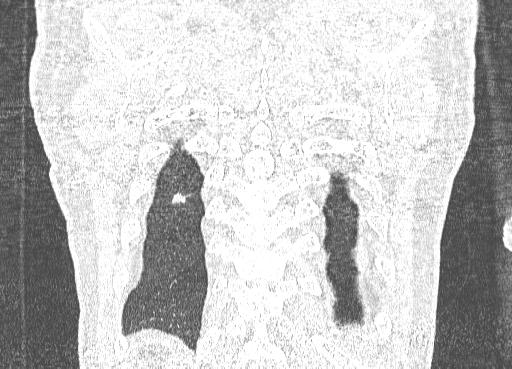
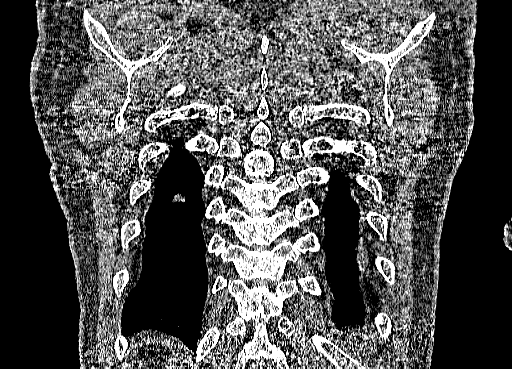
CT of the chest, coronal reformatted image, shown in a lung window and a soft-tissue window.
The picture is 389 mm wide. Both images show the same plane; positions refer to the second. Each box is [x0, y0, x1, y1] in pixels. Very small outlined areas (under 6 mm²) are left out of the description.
A nodule is seen in the right lung, surrounded by aerated lung; it measures about 14 by 13 mm here. Its bounding box is [170, 193, 185, 206]. Concerning for primary lung cancer.